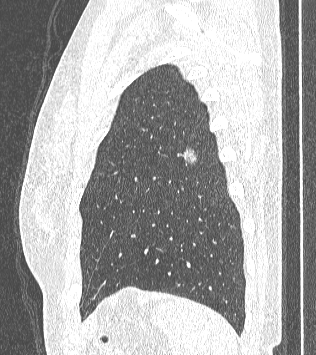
CT of the chest, sagittal reformatted image of the left lung, lung window.
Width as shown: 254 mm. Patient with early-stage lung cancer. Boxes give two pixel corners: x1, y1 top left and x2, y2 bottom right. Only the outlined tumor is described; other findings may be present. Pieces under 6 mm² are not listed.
On this image: There is a nodule within the mid left lung, with aerated lung around it, measuring about 18 by 15 mm on this plane. Its bounding box is x1=182 y1=146 x2=199 y2=163.
Impression: This is the known early-stage lung cancer.